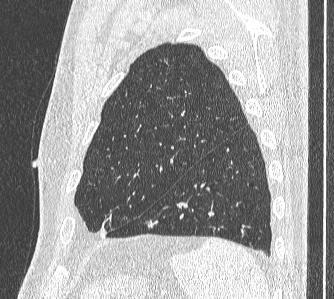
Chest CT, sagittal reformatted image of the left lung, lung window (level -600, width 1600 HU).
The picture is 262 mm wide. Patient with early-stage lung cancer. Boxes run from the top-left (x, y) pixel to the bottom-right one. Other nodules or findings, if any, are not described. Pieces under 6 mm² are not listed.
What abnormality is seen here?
There is a nodule in the lower left lung, surrounded by aerated lung, measuring about 9 x 6 mm on this plane. Only the margin of the tumor lies in this plane.
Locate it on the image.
Location on the image: (149, 219) to (157, 227).